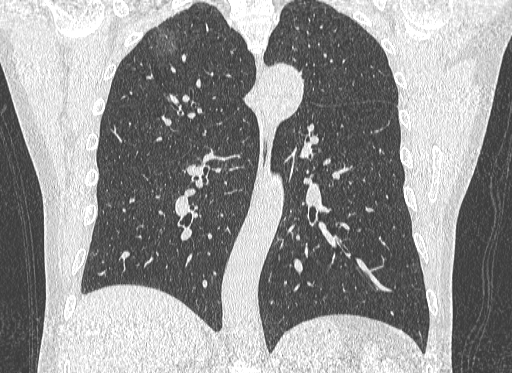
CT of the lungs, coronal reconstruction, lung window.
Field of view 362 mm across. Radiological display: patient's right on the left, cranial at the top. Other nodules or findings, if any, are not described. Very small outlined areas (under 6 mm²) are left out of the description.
A nodule is seen within the upper right lung, with aerated lung around it; it measures about 2.2 x 1.6 cm here. Suspicious for primary lung cancer.